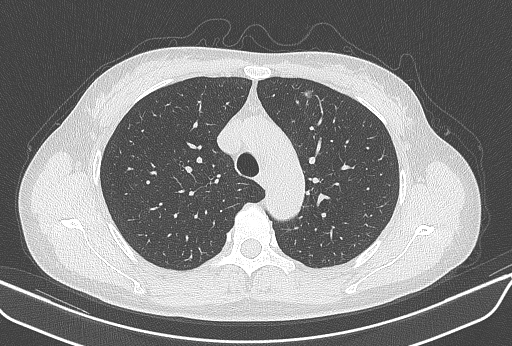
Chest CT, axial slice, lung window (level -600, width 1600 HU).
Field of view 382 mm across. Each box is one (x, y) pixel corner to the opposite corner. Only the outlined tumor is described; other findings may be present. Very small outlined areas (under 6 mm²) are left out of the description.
- Findings: This slice shows a nodule within the upper left lung, with aerated lung around it, toward the front, about 9 x 8 mm.
- Position: (304, 89) to (314, 100).
- Impression: Concerning for primary lung cancer.